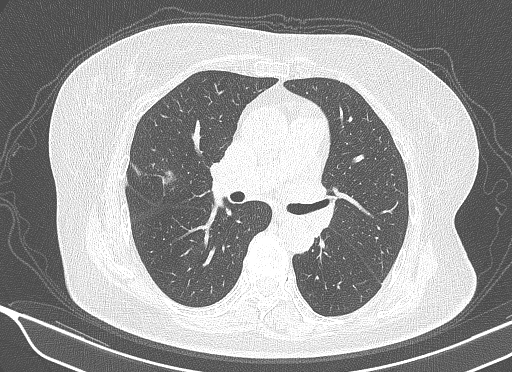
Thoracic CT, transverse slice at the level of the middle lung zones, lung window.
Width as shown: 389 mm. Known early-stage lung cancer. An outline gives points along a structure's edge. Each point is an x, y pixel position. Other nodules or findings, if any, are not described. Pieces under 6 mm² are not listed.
This slice shows a nodule in the mid right lung, surrounded by aerated lung, about 1.1 x 1.0 cm. The tumor is larger on the slices below. Its edge follows 166,170 173,172 174,177 173,181 170,181 167,183 164,182 163,180 165,176 164,172.